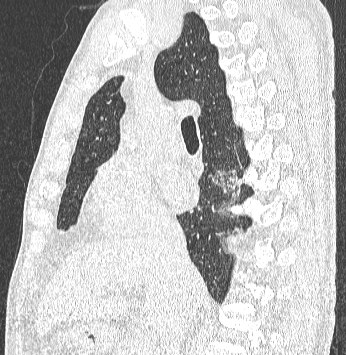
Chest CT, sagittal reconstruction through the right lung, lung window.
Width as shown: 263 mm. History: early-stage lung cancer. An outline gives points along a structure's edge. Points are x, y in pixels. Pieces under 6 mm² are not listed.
There is a nodule in the mid right lung, toward the back, measuring about 1.9 x 1.6 cm on this plane. Outline: (231, 174) (240, 176) (244, 175) (244, 181) (245, 182) (247, 180) (248, 182) (247, 186) (245, 185) (244, 181) (240, 184) (242, 195) (232, 194) (230, 183) (233, 182) (234, 179) (231, 177). This is the known early-stage lung cancer.